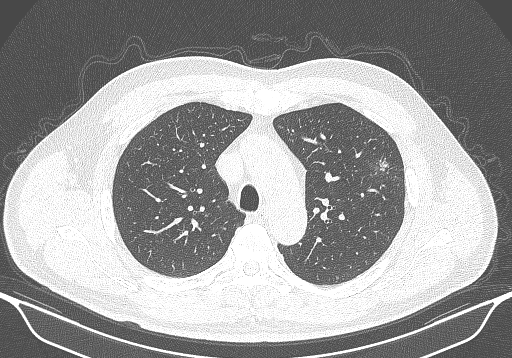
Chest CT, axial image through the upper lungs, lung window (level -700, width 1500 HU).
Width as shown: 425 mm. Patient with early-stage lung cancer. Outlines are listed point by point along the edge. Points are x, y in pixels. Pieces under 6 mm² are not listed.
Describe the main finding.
Nodule in the upper left lung, surrounded by aerated lung, about 11 x 8 mm in this plane. In keeping with the known early-stage lung cancer.
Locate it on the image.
Outline: (383, 162) (386, 162) (388, 164) (389, 168) (387, 170) (383, 168) (379, 171) (377, 169) (378, 165).